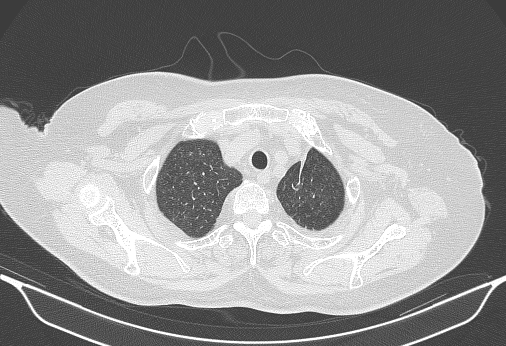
Thoracic CT, axial image, lung window.
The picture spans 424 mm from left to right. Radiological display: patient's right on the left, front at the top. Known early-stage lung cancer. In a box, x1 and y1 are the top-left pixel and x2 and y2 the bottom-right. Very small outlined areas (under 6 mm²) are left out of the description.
The outlined tumor is cut in two separate parts on this slice. The tumor lies in the upper right lung, surrounded by aerated lung, toward the back. Part 1 measures about 14 by 11 mm. Part 2 measures about 9 by 4 mm. This slice lies near the upper end of the tumor. Part 1. Position: x1=183 y1=203 x2=194 y2=218. Part 2. Position: x1=183 y1=217 x2=190 y2=224.